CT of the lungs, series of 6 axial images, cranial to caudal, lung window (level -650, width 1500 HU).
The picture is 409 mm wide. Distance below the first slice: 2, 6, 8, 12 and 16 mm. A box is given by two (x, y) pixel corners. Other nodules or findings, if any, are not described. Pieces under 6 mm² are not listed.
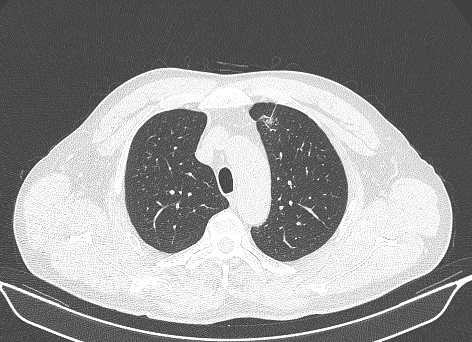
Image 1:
This slice shows a nodule in the upper left lung, anteriorly, about 16 x 12 mm. Its bounding box is (262, 115)-(278, 129).
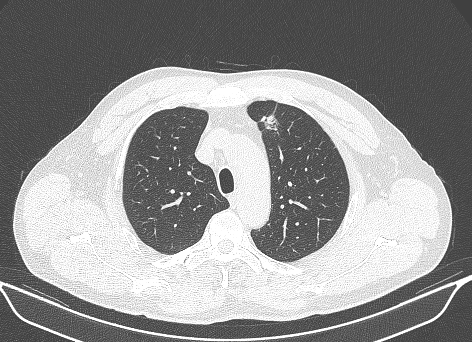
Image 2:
It measures about 19 by 14 mm on this slice. Its bounding box is (261, 114)-(279, 132).
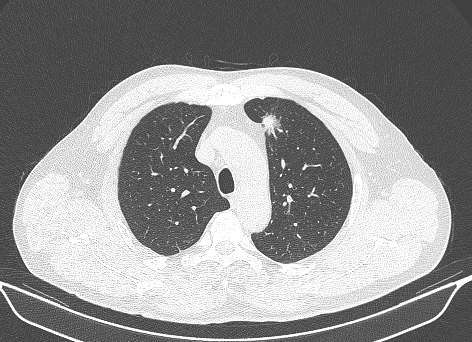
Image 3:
There is a nodule in the upper left lung, toward the front, measuring about 21 by 17 mm on this slice. Position: (261, 113)-(281, 135).
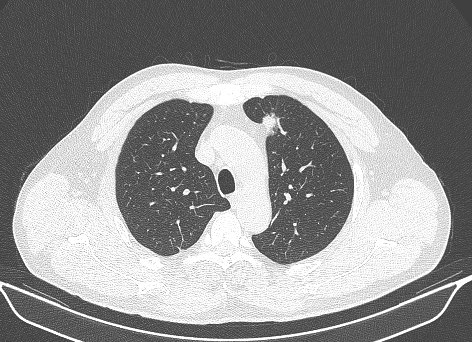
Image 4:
It measures about 2.3 x 1.8 cm on this slice. Position: (260, 113)-(280, 136).
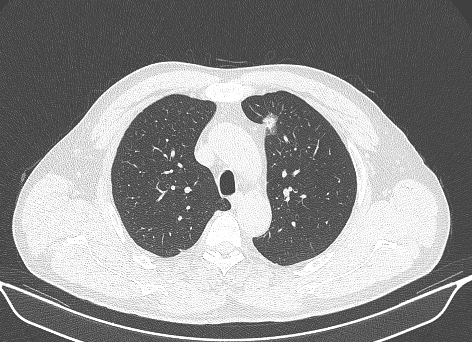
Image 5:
The nodule measures about 21 x 16 mm here. Its bounding box is (262, 113)-(278, 135).
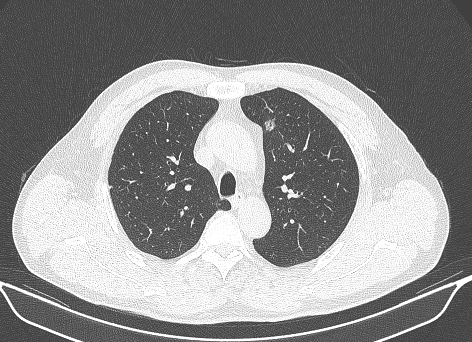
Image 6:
Nodule in the upper left lung, surrounded by aerated lung, anteriorly, about 12 x 10 mm in this plane. This slice lies near the lower end of the tumor. It lies within (264, 119)-(275, 131).
Impression: The nodule measures 23 x 18 mm at its widest and spans 20 mm craniocaudally. Concerning for primary lung cancer.